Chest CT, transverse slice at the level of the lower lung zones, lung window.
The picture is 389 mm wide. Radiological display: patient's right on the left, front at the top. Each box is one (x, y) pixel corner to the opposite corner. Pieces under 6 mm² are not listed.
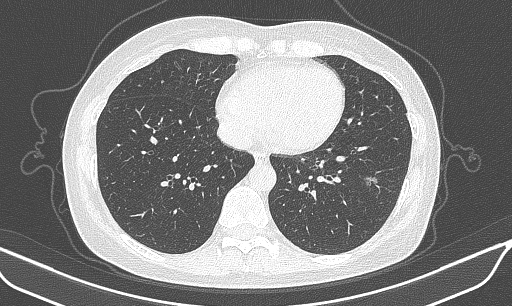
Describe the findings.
This slice shows a nodule in the lower left lung, surrounded by aerated lung, about 9 by 9 mm. Suspicious for primary lung cancer.
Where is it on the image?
It lies within (365, 176) to (376, 186).